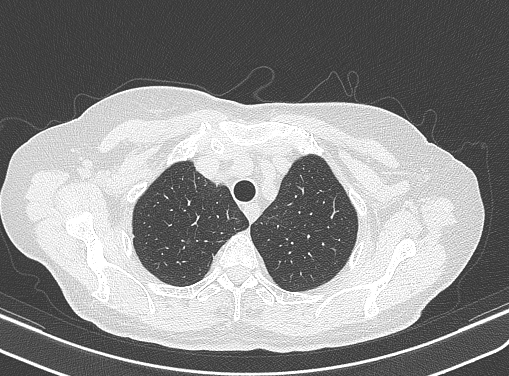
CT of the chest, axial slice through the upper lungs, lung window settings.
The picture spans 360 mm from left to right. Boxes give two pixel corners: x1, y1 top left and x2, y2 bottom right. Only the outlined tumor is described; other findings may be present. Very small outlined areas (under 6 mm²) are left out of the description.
A nodule is seen within the upper right lung, with aerated lung around it; it measures about 8 by 6 mm here. This slice lies near the lower end of the tumor. Its bounding box is x1=182 y1=240 x2=188 y2=248.